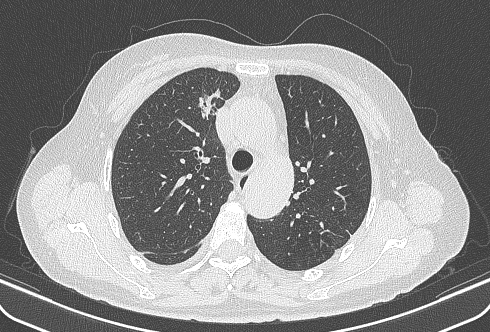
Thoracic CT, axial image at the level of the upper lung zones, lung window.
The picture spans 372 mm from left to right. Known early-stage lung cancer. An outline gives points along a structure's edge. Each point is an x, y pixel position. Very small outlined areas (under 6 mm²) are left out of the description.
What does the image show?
A solid nodule is seen in the upper right lung, anteriorly; it measures about 2.4 x 1.8 cm here. In keeping with the known early-stage lung cancer.
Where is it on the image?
Its outline runs through (216, 92) (220, 93) (220, 96) (216, 98) (217, 104) (213, 107) (216, 111) (214, 113) (212, 112) (209, 118) (206, 120) (197, 105) (198, 101) (197, 98) (203, 93) (206, 95) (207, 94) (209, 95) (211, 93) (214, 94).